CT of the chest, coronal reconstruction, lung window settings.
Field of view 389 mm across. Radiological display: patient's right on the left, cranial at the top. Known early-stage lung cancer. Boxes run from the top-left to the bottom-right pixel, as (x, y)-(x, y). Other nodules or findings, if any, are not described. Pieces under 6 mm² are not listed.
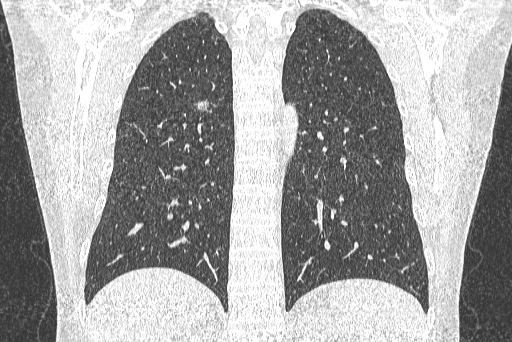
This plane shows a nodule in the right lung, surrounded by aerated lung, about 13 x 12 mm. It lies within (194, 99)-(208, 112). In keeping with the known early-stage lung cancer.